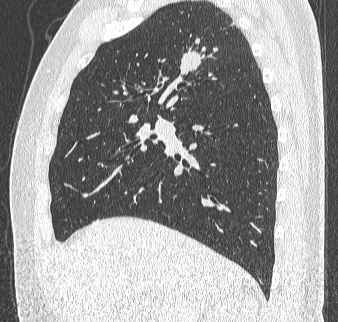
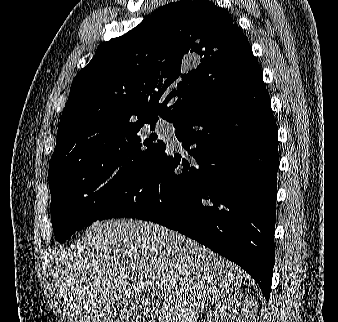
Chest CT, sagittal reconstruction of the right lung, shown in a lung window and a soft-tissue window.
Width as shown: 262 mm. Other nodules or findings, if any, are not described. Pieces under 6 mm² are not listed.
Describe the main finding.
A solid nodule is seen within the upper right lung, with aerated lung around it; it measures about 23 x 17 mm here. Concerning for primary lung cancer.